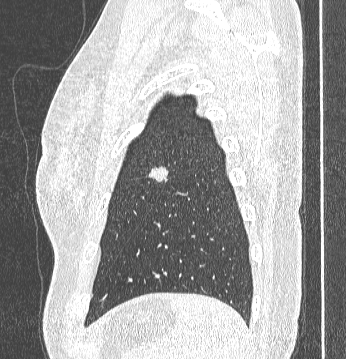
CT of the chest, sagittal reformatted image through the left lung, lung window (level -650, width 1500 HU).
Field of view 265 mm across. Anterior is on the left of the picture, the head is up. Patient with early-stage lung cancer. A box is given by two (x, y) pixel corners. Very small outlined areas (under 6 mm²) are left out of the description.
On this image: There is a solid nodule in the mid left lung, surrounded by aerated lung, measuring about 1.6 x 1.4 cm on this plane. Position: (149, 165)-(167, 182).
Conclusion: This is the known early-stage lung cancer.